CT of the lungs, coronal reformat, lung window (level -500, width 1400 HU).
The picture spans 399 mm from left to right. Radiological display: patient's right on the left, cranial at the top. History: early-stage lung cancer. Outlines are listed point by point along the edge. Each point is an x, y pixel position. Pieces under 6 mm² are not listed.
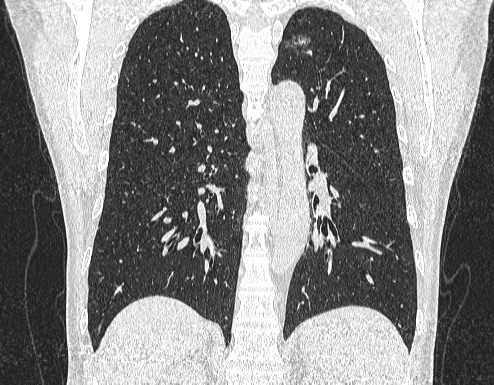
There is a nodule within the upper left lung, measuring about 2.5 x 1.8 cm on this plane. Its outline runs through 300,33 305,38 307,37 310,38 310,45 308,48 312,49 313,51 312,55 300,56 296,52 296,49 294,47 285,44 286,40 290,40 292,36 297,37. This is the known early-stage lung cancer.